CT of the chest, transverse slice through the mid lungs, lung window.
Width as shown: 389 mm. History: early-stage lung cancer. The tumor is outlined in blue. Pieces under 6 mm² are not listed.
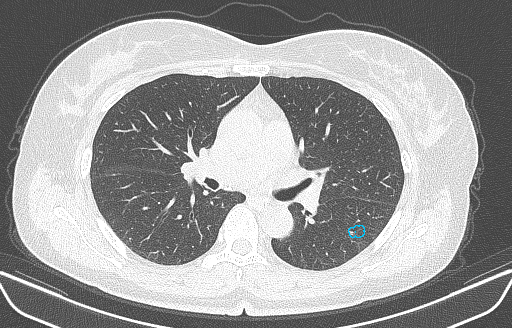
A nodule is seen within the mid left lung, with aerated lung around it, toward the back; it measures about 1.2 x 1.0 cm here. This slice lies near the lower end of the tumor.